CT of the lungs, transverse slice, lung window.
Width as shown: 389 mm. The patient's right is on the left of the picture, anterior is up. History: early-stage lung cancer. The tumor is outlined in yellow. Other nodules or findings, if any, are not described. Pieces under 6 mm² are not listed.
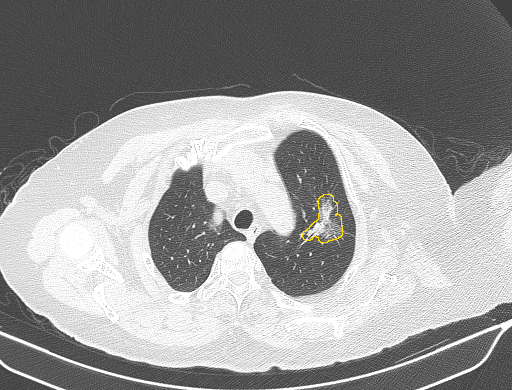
- Findings: Mass within the upper left lung, with aerated lung around it, about 3.9 x 2.9 cm in this plane.
- Impression: In keeping with the known early-stage lung cancer.